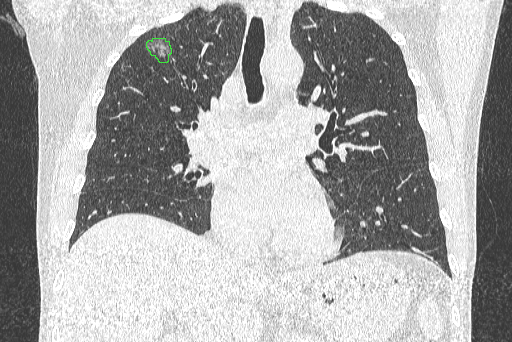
CT of the lungs, coronal reformatted image, lung window (level -600, width 1500 HU).
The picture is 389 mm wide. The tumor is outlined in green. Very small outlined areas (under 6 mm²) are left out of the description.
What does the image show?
This plane shows a nodule within the upper right lung, with aerated lung around it, about 21 by 16 mm. Suspicious for primary lung cancer.